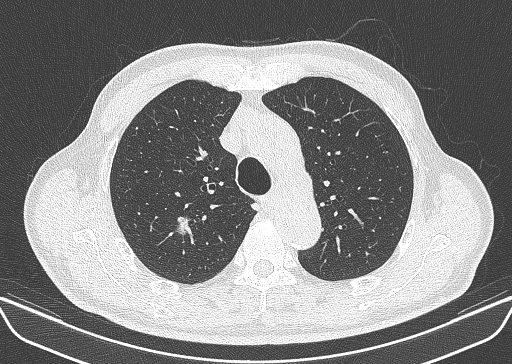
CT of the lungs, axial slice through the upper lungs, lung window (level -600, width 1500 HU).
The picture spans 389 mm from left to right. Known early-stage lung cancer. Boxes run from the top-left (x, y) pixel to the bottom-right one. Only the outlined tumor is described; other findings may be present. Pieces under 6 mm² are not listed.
- Findings: This slice shows a nodule within the upper right lung, with aerated lung around it, posteriorly, about 18 by 14 mm.
- Position: (175, 214) to (192, 236).
- Impression: This is the known early-stage lung cancer.